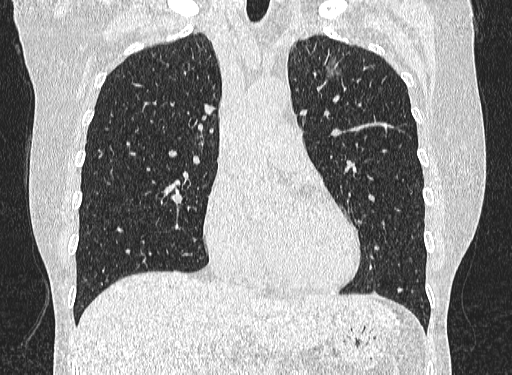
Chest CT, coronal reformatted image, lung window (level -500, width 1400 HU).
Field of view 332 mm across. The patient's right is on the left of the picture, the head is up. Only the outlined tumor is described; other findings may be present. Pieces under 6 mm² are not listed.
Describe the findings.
There is a nodule within the upper left lung, with aerated lung around it, measuring about 18 x 11 mm on this plane. Suspicious for primary lung cancer.